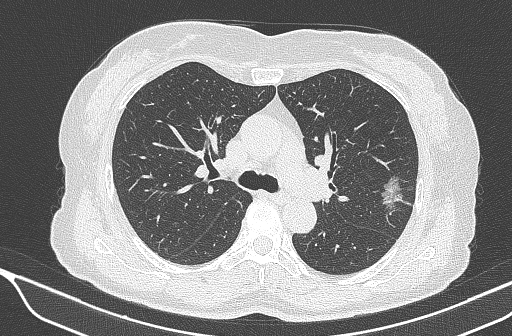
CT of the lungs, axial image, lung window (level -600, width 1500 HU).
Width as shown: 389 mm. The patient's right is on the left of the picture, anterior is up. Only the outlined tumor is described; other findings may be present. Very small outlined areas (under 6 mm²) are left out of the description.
This slice shows a nodule within the left lung, with aerated lung around it, about 2.2 x 1.7 cm. Suspicious for primary lung cancer.